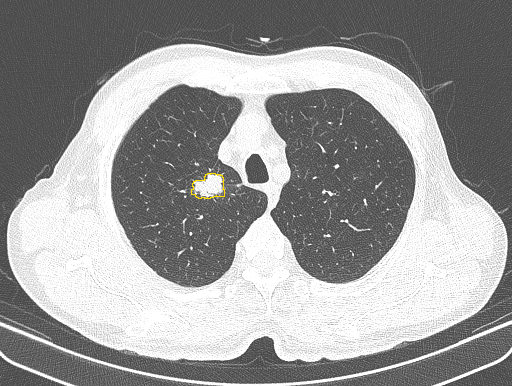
CT of the chest, axial image through the upper lungs, lung window settings.
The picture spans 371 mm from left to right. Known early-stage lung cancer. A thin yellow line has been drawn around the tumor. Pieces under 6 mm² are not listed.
On this image: Solid nodule within the upper right lung, about 2.5 x 2.0 cm in this plane.
Impression: This is the known early-stage lung cancer.